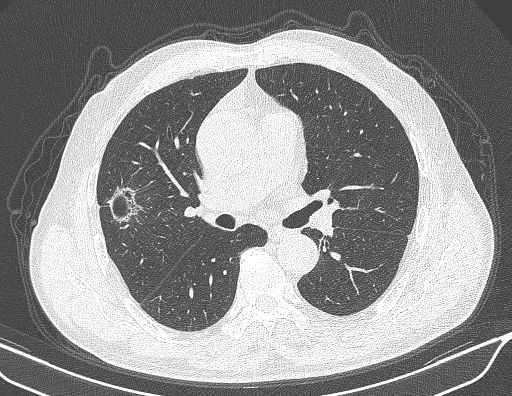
Thoracic CT, transverse slice at the level of the middle lung zones, lung window.
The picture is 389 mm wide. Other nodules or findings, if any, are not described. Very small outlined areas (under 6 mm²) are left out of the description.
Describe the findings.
This slice shows a mass in the mid right lung, surrounded by aerated lung, about 35 x 29 mm. Primary lung cancer should be considered.